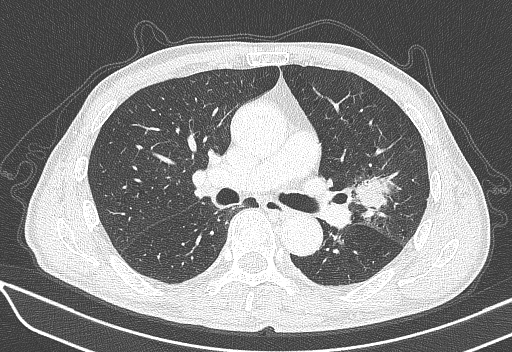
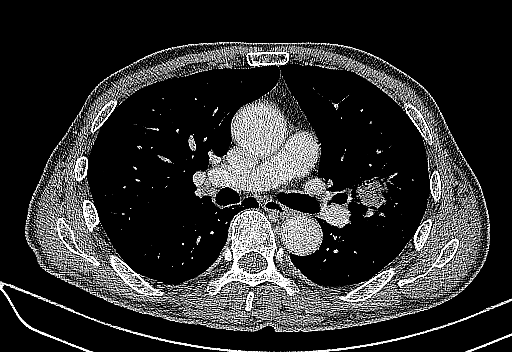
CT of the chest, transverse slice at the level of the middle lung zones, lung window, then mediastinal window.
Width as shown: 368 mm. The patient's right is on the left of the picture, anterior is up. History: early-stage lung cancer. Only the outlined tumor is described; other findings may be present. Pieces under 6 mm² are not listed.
Findings: Lesion in the mid left lung, about 30 x 24 mm in this plane.
Impression: In keeping with the known early-stage lung cancer.